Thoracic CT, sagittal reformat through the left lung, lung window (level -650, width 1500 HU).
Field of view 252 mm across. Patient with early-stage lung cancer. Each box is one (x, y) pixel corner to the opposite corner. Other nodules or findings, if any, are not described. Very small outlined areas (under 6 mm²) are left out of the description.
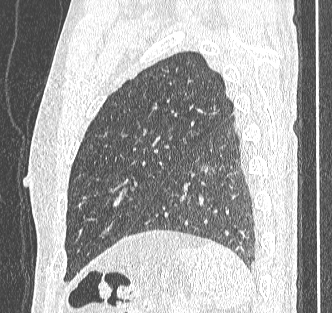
Description: There is a nodule within the lower left lung, with aerated lung around it, toward the back, measuring about 1.4 x 1.2 cm on this plane. Its bounding box is (200, 163) to (217, 178).
IMPRESSION: This is the known early-stage lung cancer.